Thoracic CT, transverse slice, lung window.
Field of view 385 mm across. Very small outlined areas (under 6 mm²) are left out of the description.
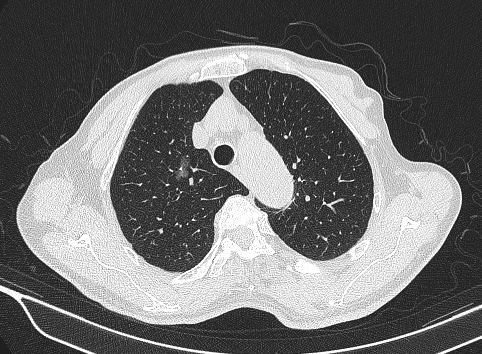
FINDINGS: Nodule in the upper right lung, surrounded by aerated lung, about 18 x 14 mm in this plane.
Summary: Suspicious for primary lung cancer.